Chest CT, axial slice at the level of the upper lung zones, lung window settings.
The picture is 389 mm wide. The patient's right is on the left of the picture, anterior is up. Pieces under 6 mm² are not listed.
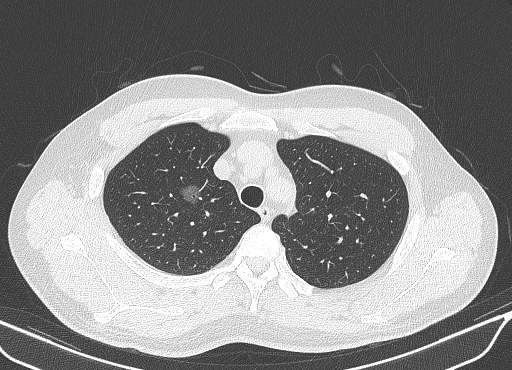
Findings: There is a pure ground-glass nodule within the upper right lung, with aerated lung around it, measuring about 15 x 14 mm on this slice.
Summary: Primary lung cancer should be considered.